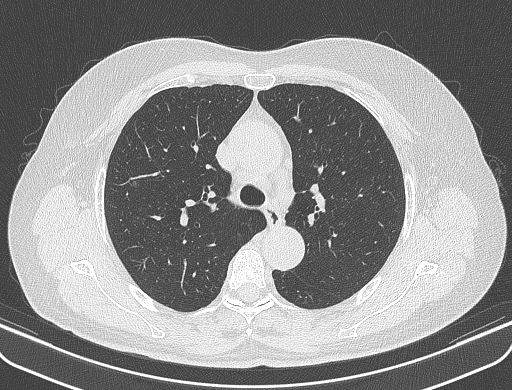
Thoracic CT, transverse slice at the level of the upper lung zones, lung window (level -600, width 1600 HU).
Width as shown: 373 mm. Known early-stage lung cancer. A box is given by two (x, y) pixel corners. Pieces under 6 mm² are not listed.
A nodule is seen in the upper right lung, surrounded by aerated lung; it measures about 10 x 8 mm here. This slice lies near the upper end of the tumor. Location on the image: (130, 177)-(139, 188).